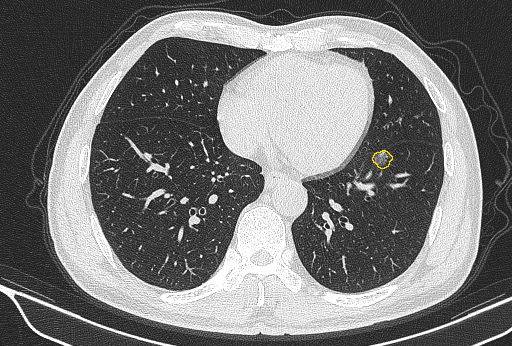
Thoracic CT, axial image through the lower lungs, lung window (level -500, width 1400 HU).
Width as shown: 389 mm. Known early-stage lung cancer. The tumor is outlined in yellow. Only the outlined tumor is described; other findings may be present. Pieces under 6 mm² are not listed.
A nodule is seen within the lower left lung, with aerated lung around it; it measures about 1.4 x 1.3 cm here. This is the known early-stage lung cancer.